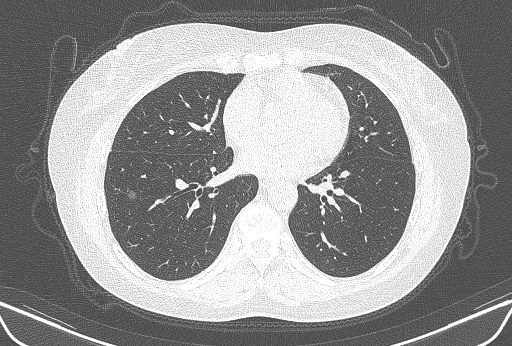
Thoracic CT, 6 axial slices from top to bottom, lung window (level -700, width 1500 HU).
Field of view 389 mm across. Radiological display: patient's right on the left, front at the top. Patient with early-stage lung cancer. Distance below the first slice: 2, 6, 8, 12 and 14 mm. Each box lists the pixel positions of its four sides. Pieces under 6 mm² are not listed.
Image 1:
Nodule in the right lung, surrounded by aerated lung, about 11 by 9 mm in this plane. Its bounding box is left=125, top=188, right=137, bottom=199.
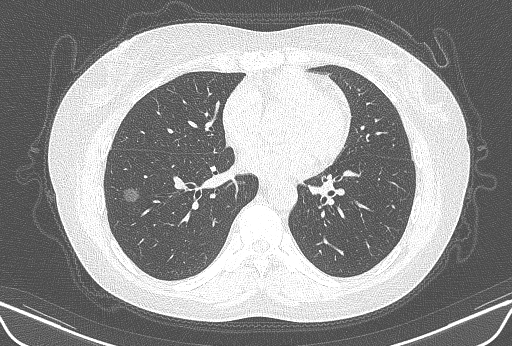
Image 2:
At this level it is about 1.3 x 1.2 cm. It lies within left=124, top=187, right=138, bottom=201.
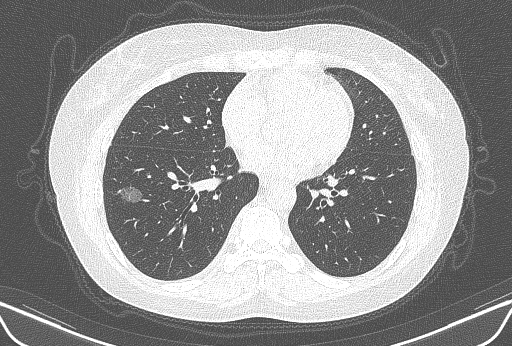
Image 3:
This slice shows a nodule in the lower right lung, surrounded by aerated lung, about 17 by 14 mm.
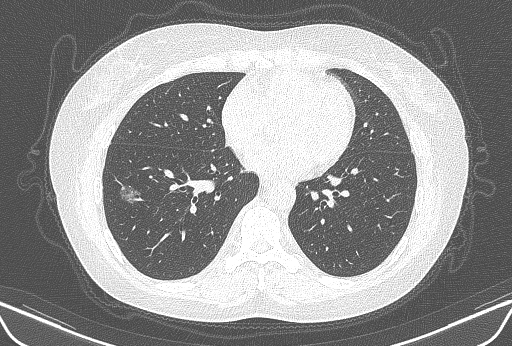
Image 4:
At this level it is about 1.8 x 1.4 cm.
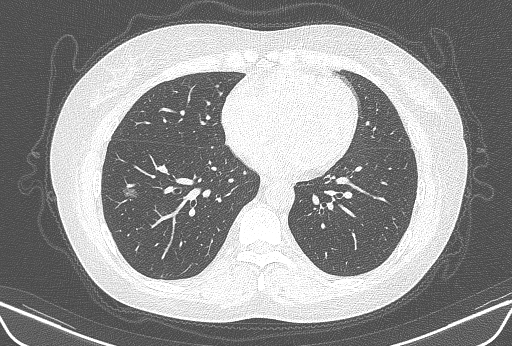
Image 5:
At this level it is about 13 x 11 mm. Position: left=124, top=188, right=137, bottom=202.
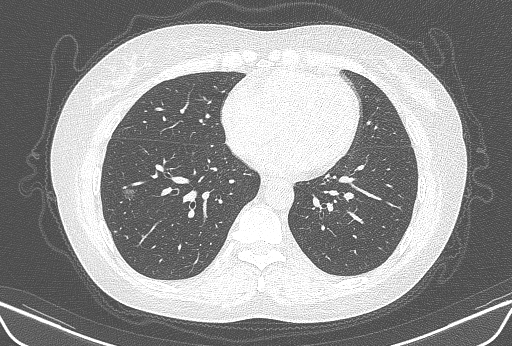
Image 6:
The nodule measures about 1.0 x 1.0 cm here. Its bounding box is left=124, top=189, right=134, bottom=200.
Conclusion: The nodule measures 18 x 14 mm at its widest and spans 18 mm craniocaudally. This is the known early-stage lung cancer.